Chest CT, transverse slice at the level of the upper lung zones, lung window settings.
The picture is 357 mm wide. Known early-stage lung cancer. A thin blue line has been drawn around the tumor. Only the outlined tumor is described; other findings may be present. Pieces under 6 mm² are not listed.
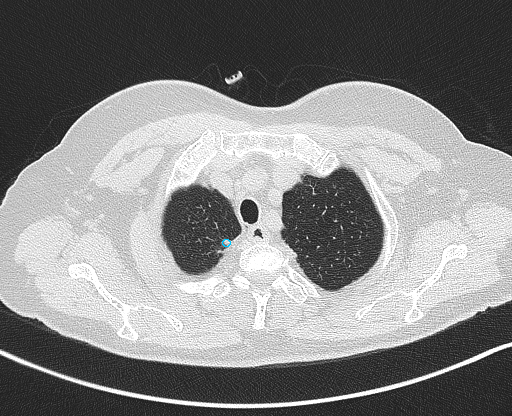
Lesion within the upper right lung, about 5 x 4 mm in this plane. This slice lies near the upper end of the tumor.